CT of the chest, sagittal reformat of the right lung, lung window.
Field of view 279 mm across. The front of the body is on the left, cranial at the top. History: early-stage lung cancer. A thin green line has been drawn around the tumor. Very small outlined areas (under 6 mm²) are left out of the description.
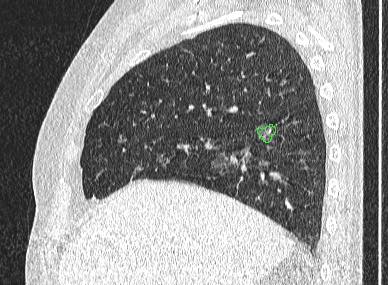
Nodule within the mid right lung, with aerated lung around it, toward the back, about 13 x 12 mm in this plane. In keeping with the known early-stage lung cancer.